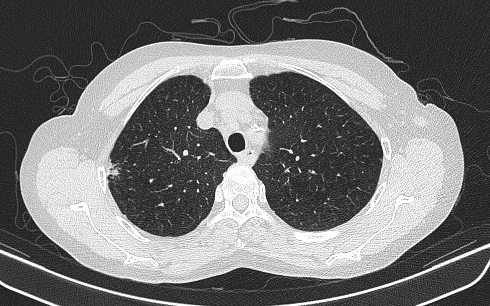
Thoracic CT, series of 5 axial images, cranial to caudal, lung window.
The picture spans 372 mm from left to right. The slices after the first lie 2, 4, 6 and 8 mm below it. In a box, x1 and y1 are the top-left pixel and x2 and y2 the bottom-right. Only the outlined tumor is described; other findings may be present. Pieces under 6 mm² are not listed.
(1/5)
This slice shows a solid nodule in the upper right lung, about 1.2 x 1.2 cm. Position: x1=107 y1=163 x2=122 y2=176.
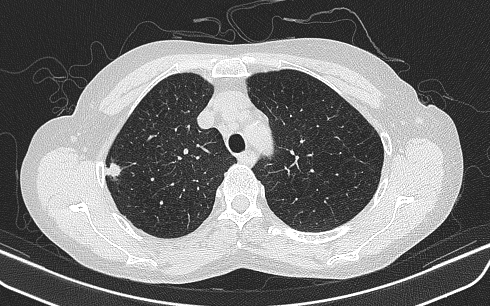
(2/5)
A solid nodule is seen in the upper right lung; it measures about 14 x 13 mm here. Position: x1=106 y1=162 x2=123 y2=177.
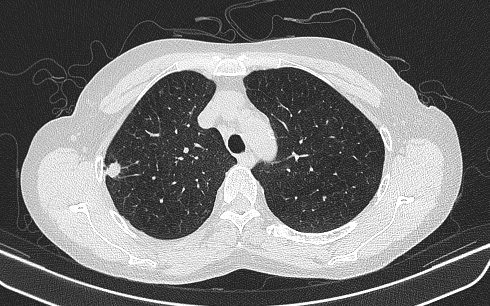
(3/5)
There is a solid nodule in the upper right lung, measuring about 1.6 x 1.4 cm on this slice. Location on the image: x1=105 y1=161 x2=124 y2=177.
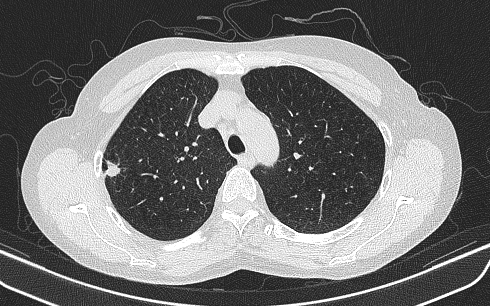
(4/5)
There is a solid nodule within the upper right lung, measuring about 16 x 13 mm on this slice. It lies within x1=106 y1=159 x2=123 y2=177.
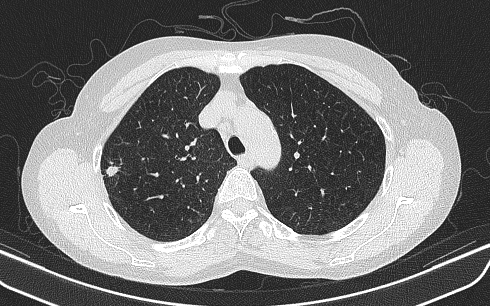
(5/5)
A solid nodule is seen in the upper right lung, surrounded by aerated lung; it measures about 15 x 13 mm here. Its bounding box is x1=106 y1=161 x2=124 y2=176.
IMPRESSION: Solid nodule measuring 1.6 x 1.4 cm on its widest slice and 13 mm from top to bottom, volume about 1.2 mL. Suspicious for primary lung cancer.